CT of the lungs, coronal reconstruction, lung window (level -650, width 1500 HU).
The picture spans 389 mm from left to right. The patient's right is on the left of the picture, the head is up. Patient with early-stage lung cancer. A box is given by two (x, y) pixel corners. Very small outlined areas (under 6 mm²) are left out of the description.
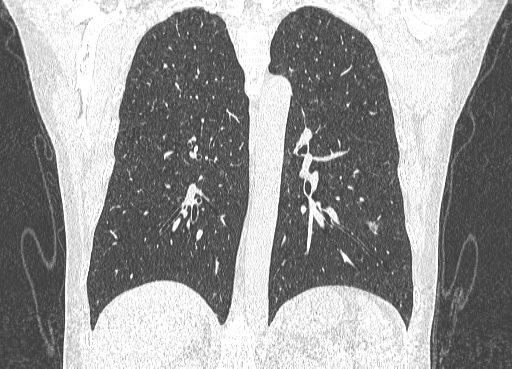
This plane shows a nodule in the lower left lung, surrounded by aerated lung, about 12 x 10 mm. Position: (366, 218)-(378, 232). This is the known early-stage lung cancer.